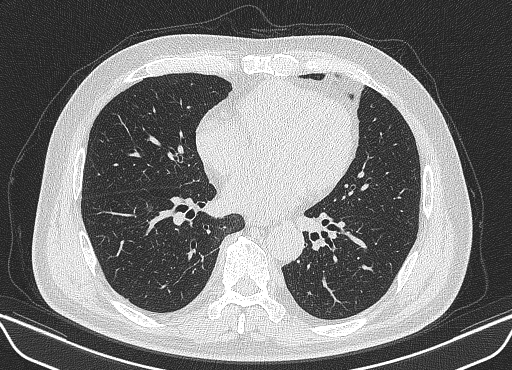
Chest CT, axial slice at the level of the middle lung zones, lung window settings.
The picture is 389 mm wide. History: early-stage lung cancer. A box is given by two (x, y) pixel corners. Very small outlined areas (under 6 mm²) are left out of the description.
FINDINGS: There is a nodule in the mid right lung, measuring about 1.1 x 1.0 cm on this slice. Position: (142, 204)-(155, 217).
Conclusion: This is the known early-stage lung cancer.